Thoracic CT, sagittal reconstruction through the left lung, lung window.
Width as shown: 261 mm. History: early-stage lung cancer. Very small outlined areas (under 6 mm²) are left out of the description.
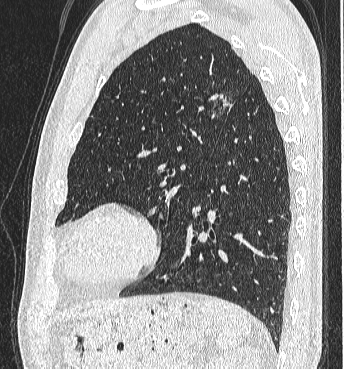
This plane shows a nodule within the left lung, with aerated lung around it, toward the back, about 1.8 x 1.5 cm. In keeping with the known early-stage lung cancer.